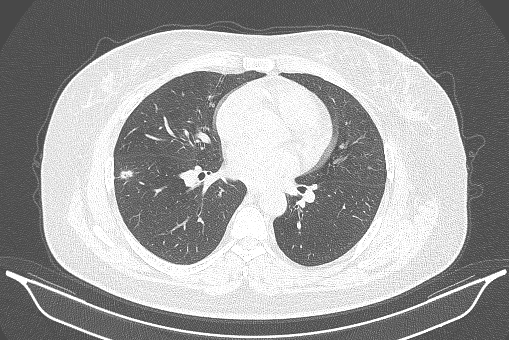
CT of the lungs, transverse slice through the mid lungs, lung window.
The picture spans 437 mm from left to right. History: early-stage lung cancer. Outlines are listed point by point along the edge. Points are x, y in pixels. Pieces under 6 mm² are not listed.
- Findings: This slice shows a nodule in the mid right lung, surrounded by aerated lung, about 12 x 12 mm.
- Position: Its edge follows (123, 170) (124, 171) (129, 170) (133, 173) (126, 182) (120, 177) (120, 173).
- Impression: In keeping with the known early-stage lung cancer.